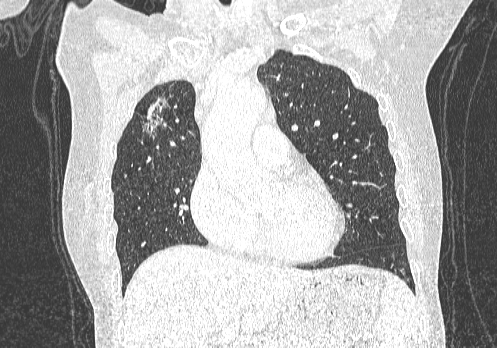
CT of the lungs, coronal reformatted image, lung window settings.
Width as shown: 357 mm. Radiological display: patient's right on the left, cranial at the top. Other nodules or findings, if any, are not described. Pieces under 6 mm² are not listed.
Description: This plane shows a mass within the mid right lung, with aerated lung around it, about 32 x 21 mm.
Summary: Primary lung cancer should be considered.